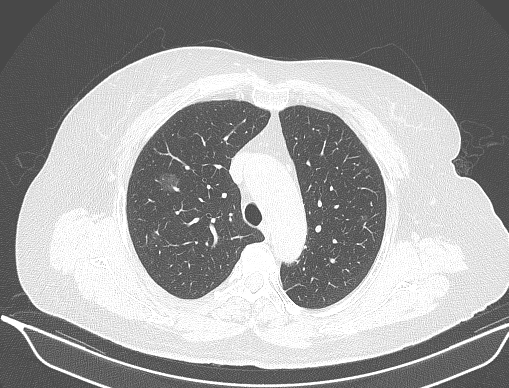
Chest CT, transverse slice, lung window (level -700, width 1500 HU).
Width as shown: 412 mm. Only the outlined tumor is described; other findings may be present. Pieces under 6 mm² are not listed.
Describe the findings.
There is a pure ground-glass nodule in the upper right lung, surrounded by aerated lung, measuring about 21 x 18 mm on this slice. Concerning for primary lung cancer.